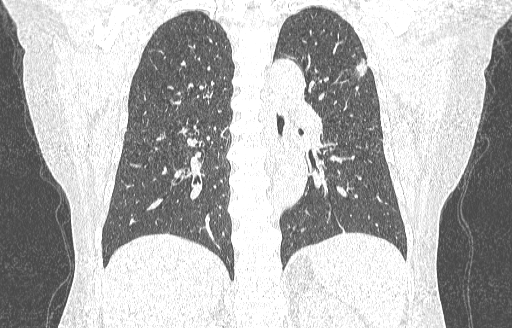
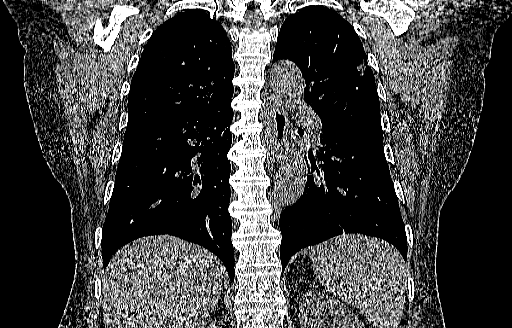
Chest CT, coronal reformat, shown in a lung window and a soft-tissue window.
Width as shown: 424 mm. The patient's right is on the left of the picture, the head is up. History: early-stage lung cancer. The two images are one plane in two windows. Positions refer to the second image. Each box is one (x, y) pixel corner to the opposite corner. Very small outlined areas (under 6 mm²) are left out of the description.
FINDINGS: This plane shows a solid nodule within the upper left lung, about 17 by 12 mm. Position: (355, 59) to (369, 77).
Conclusion: In keeping with the known early-stage lung cancer.